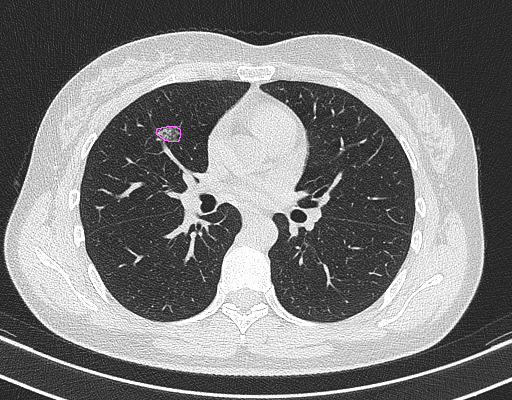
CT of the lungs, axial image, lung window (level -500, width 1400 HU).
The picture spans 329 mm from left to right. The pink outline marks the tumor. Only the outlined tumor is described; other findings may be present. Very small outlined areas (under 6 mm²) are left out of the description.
{"findings": "A nodule is seen in the mid right lung, surrounded by aerated lung, toward the front; it measures about 1.5 x 1.0 cm here.", "impression": "Primary lung cancer should be considered."}